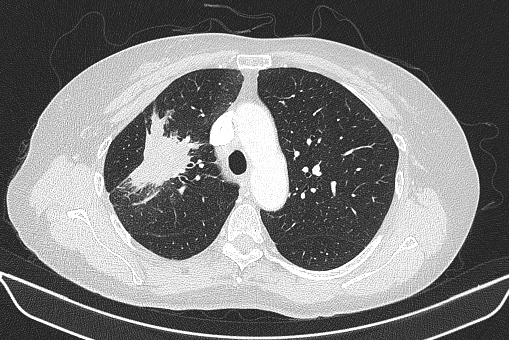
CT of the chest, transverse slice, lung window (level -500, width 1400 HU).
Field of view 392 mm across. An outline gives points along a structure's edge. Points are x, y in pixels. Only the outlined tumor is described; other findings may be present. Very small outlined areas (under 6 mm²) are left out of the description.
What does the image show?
Solid mass within the right lung, with aerated lung around it, about 6.0 x 5.2 cm in this plane. Primary lung cancer should be considered.
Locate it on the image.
Its edge follows (151, 120) (164, 120) (167, 124) (166, 134) (171, 139) (190, 141) (191, 148) (187, 152) (190, 161) (183, 169) (183, 175) (172, 185) (156, 187) (147, 184) (134, 189) (125, 181) (131, 178) (130, 174) (142, 158) (147, 123).